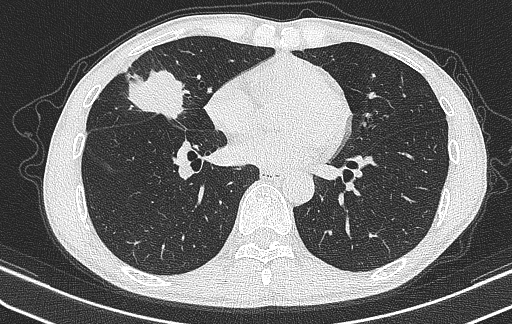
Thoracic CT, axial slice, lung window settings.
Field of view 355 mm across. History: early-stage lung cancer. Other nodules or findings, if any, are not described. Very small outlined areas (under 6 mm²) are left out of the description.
This slice shows a solid mass within the right lung, with aerated lung around it, anteriorly, about 4.3 x 3.6 cm. This is the known early-stage lung cancer.